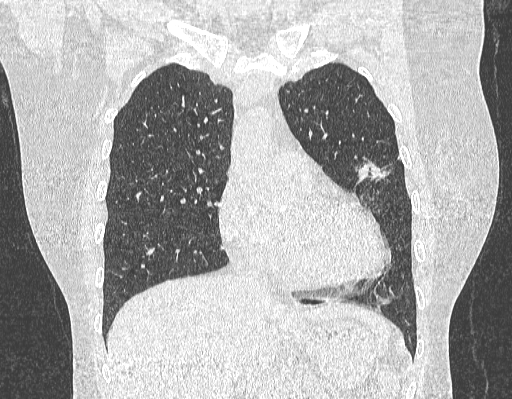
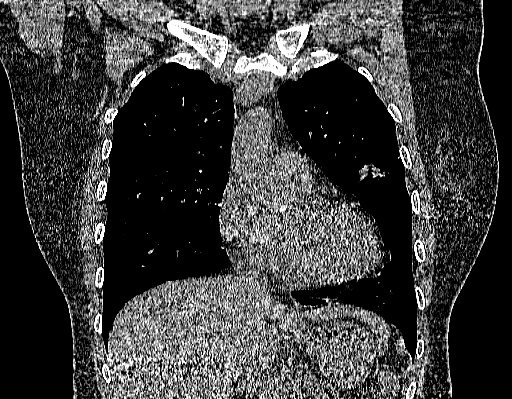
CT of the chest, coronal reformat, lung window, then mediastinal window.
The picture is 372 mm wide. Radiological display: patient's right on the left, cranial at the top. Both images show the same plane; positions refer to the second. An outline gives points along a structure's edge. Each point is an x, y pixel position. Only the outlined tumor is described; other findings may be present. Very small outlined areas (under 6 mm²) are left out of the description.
FINDINGS: A lesion is seen within the mid left lung, with aerated lung around it; it measures about 24 x 18 mm here. Its edge follows 364,161 376,162 377,166 381,169 387,169 389,174 385,179 378,179 376,182 373,182 372,179 367,175 366,181 360,182 359,181 360,175 358,171 362,167.
Impression: Concerning for primary lung cancer.